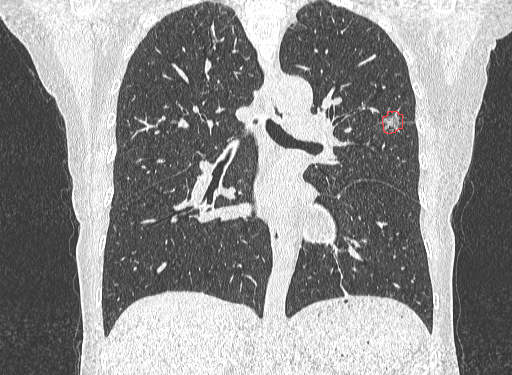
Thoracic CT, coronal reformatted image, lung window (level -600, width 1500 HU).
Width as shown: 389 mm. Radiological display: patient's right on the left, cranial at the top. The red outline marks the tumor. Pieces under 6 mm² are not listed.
{"findings": "This plane shows a nodule in the left lung, surrounded by aerated lung, about 1.8 x 1.5 cm.", "impression": "Primary lung cancer should be considered."}